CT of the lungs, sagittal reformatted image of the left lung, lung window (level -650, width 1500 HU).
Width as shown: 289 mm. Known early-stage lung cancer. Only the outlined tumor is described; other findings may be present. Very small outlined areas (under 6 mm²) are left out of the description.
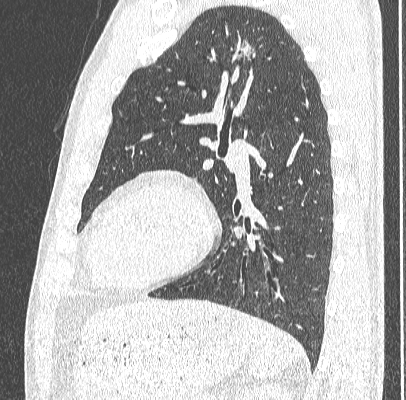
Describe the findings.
This plane shows a nodule in the upper left lung, surrounded by aerated lung, about 30 x 14 mm. In keeping with the known early-stage lung cancer.